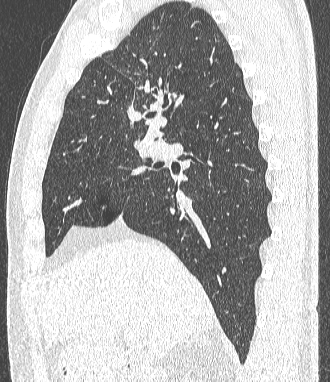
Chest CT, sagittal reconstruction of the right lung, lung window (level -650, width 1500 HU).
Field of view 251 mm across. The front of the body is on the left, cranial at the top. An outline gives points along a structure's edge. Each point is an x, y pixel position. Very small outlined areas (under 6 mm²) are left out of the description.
- Findings: A lesion is seen within the upper right lung, with aerated lung around it; it measures about 11 by 9 mm here. Only the margin of the tumor lies in this plane.
- Position: Its edge follows 140,84 148,84 150,86 150,91 148,92 138,91 138,86.